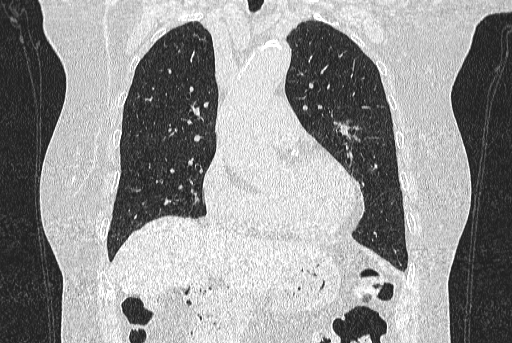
Thoracic CT, coronal reformatted image, lung window.
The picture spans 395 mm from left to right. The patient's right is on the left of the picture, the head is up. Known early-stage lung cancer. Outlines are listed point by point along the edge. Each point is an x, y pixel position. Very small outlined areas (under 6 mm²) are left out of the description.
FINDINGS: The outlined tumor is cut in two separate parts on this plane. The tumor lies within the mid left lung, with aerated lung around it. Part 1 measures about 10 by 9 mm. Part 2 measures about 6 x 5 mm. This plane passes near the tumor's edge. Part 1. Its outline runs through 341,123 343,123 345,126 347,126 348,124 351,124 352,129 350,131 342,131. Part 2. Its edge follows 335,119 338,119 339,121 338,125 335,125 334,123.